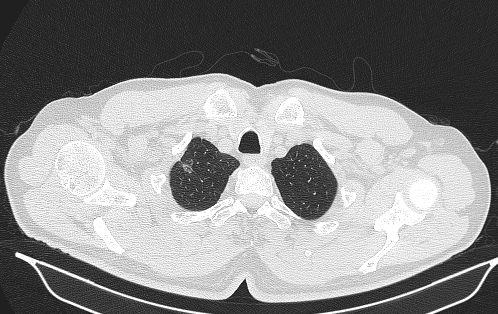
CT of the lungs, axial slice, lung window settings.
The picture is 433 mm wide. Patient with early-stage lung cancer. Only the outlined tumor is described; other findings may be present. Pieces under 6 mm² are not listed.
Description: There is a nodule within the upper right lung, with aerated lung around it, measuring about 1.6 x 1.5 cm on this slice.
IMPRESSION: This is the known early-stage lung cancer.